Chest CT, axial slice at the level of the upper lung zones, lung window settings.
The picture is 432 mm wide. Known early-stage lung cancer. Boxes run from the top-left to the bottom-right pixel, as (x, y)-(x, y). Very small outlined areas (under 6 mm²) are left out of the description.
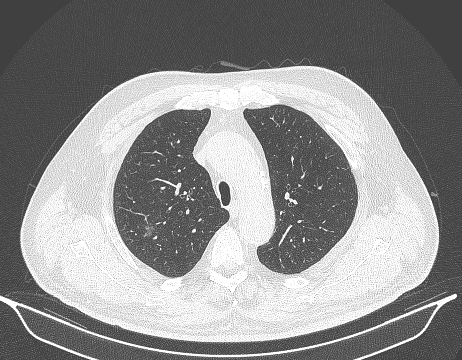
Description: This slice shows a nodule in the upper right lung, surrounded by aerated lung, toward the back, about 1.5 x 1.5 cm. It lies within (141, 223)-(156, 237).
Summary: In keeping with the known early-stage lung cancer.